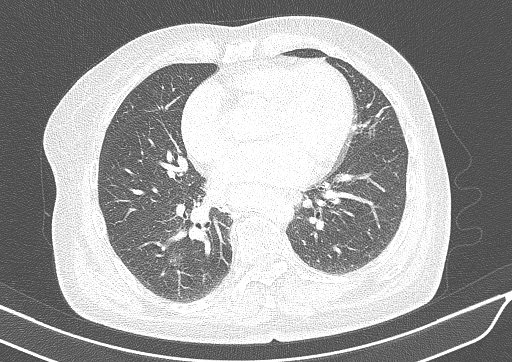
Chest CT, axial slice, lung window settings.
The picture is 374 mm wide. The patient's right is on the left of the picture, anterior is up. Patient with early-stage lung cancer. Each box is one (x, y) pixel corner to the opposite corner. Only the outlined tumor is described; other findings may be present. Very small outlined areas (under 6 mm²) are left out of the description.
Description: Nodule in the lower right lung, surrounded by aerated lung, toward the back, about 1.1 x 1.1 cm in this plane. Position: (169, 254) to (181, 268).
Conclusion: This is the known early-stage lung cancer.